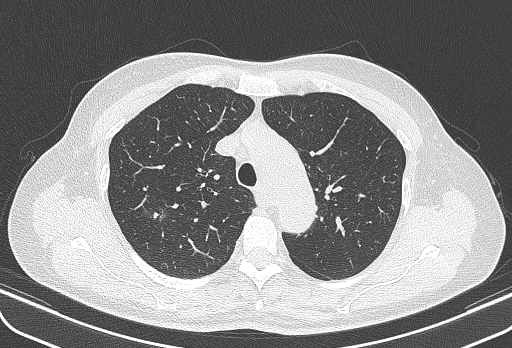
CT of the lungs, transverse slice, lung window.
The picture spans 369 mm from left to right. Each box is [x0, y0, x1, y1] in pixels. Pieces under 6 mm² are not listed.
Findings: The outlined tumor is cut in two separate parts on this slice. The tumor lies within the upper right lung, with aerated lung around it. Part 1 measures about 6 x 2 mm. Part 2 measures about 6 by 2 mm. The tumor is larger on the slices above. Part 1. It lies within [154, 211, 156, 218]. Part 2. Its bounding box is [160, 211, 162, 218].